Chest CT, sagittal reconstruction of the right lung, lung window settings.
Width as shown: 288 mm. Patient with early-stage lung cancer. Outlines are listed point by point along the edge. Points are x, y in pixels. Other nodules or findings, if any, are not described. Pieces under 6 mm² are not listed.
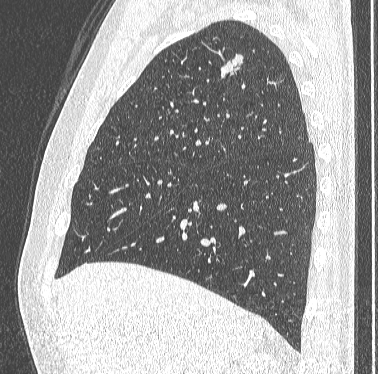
FINDINGS: This plane shows a nodule in the upper right lung, surrounded by aerated lung, about 25 by 17 mm. Outline: 237,51 245,60 244,66 235,76 235,78 230,78 229,75 227,76 227,78 222,78 221,74 223,70 223,60 225,60 226,58 233,58.
Summary: This is the known early-stage lung cancer.